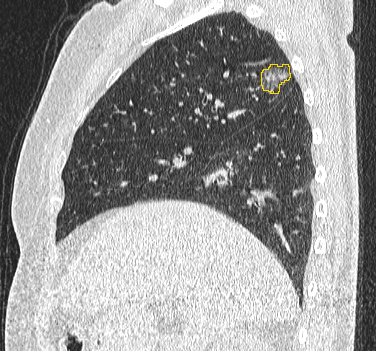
Chest CT, sagittal reformatted image through the right lung, lung window settings.
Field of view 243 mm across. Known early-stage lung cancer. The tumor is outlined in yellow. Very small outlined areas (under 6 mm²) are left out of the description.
Nodule in the upper right lung, surrounded by aerated lung, toward the back, about 2.2 x 1.7 cm in this plane. In keeping with the known early-stage lung cancer.